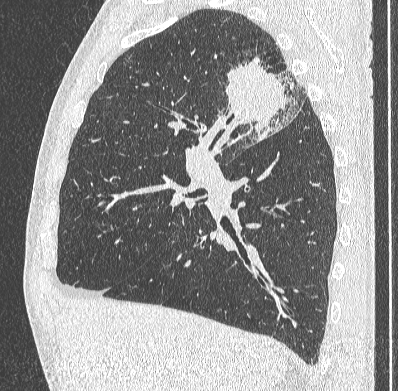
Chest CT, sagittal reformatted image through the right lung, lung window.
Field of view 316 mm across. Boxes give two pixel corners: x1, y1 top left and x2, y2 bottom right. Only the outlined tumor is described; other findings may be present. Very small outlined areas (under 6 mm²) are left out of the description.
FINDINGS: Solid mass in the upper right lung, toward the back, about 6.0 x 5.2 cm in this plane. It lies within x1=226 y1=64 x2=291 y2=139.
Conclusion: Primary lung cancer should be considered.